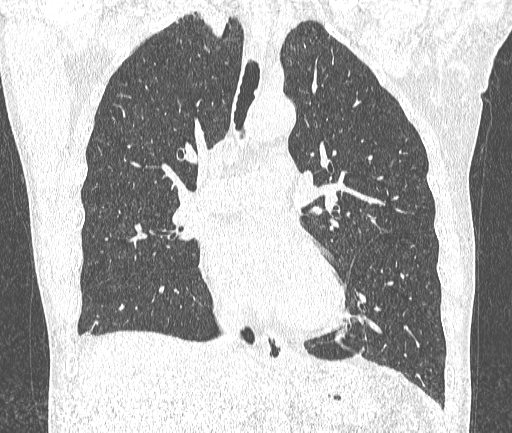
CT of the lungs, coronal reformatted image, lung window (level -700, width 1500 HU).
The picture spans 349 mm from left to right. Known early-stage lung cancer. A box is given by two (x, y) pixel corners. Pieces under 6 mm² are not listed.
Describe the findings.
A nodule is seen within the mid left lung, with aerated lung around it; it measures about 10 by 7 mm here. In keeping with the known early-stage lung cancer.
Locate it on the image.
Position: (367, 213)-(377, 225).